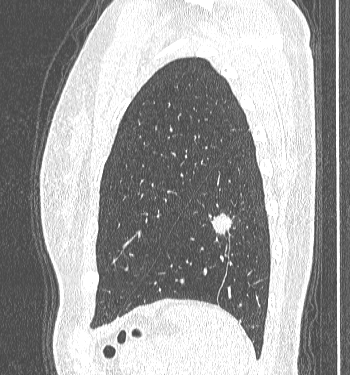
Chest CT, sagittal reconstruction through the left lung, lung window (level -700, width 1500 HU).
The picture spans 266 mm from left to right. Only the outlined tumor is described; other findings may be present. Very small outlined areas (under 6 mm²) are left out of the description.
A solid nodule is seen within the left lung, with aerated lung around it, posteriorly; it measures about 20 x 18 mm here. Primary lung cancer should be considered.